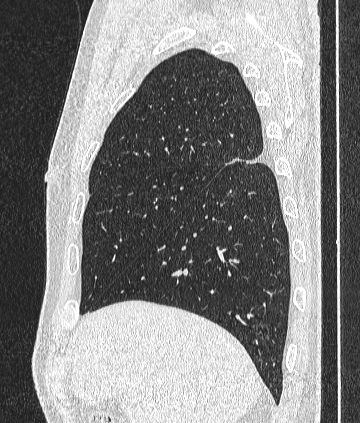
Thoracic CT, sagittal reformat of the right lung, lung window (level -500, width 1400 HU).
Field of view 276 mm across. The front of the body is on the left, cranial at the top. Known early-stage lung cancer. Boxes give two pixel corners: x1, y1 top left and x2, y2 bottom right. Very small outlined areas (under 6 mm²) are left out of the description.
Description: A pure ground-glass nodule is seen within the lower right lung, with aerated lung around it, toward the back; it measures about 1.6 x 1.3 cm here. Location on the image: x1=254 y1=323 x2=269 y2=340.
IMPRESSION: In keeping with the known early-stage lung cancer.